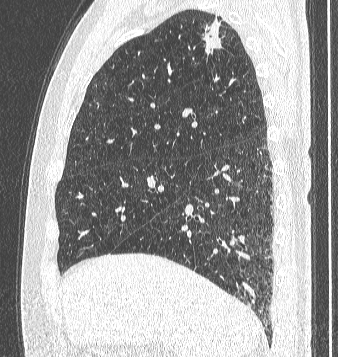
Chest CT, sagittal reformat through the right lung, lung window.
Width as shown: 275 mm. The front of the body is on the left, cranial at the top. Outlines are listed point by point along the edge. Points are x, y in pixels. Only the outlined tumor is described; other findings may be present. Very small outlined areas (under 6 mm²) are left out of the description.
This plane shows a solid nodule within the upper right lung, with aerated lung around it, about 2.8 x 1.9 cm. Outline: 214,21 220,22 220,27 218,28 219,31 218,38 222,42 222,45 218,48 213,48 212,51 208,53 206,52 206,43 203,42 201,36 204,31 207,29 207,27 211,26. Primary lung cancer should be considered.